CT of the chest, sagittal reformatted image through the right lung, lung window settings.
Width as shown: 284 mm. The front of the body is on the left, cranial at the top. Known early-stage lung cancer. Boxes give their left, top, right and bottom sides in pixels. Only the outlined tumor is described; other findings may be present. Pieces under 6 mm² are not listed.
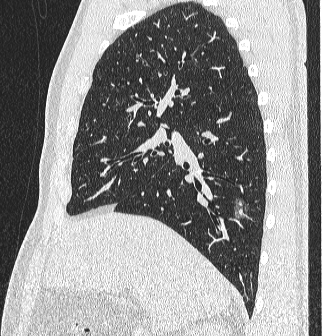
Description: Nodule within the lower right lung, with aerated lung around it, posteriorly, about 2.2 x 1.6 cm in this plane. It lies within left=234, top=196, right=250, bottom=219.
Impression: This is the known early-stage lung cancer.